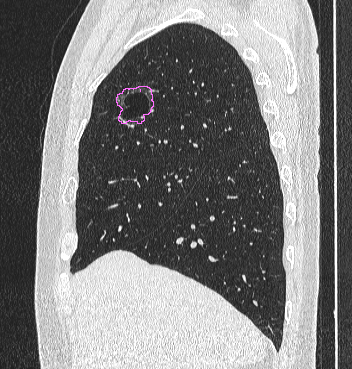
CT of the lungs, sagittal reconstruction through the right lung, lung window settings.
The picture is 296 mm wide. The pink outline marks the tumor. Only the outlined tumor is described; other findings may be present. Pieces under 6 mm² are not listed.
{"findings": "Mass within the right lung, with aerated lung around it, about 3.7 x 3.0 cm in this plane.", "impression": "Concerning for primary lung cancer."}